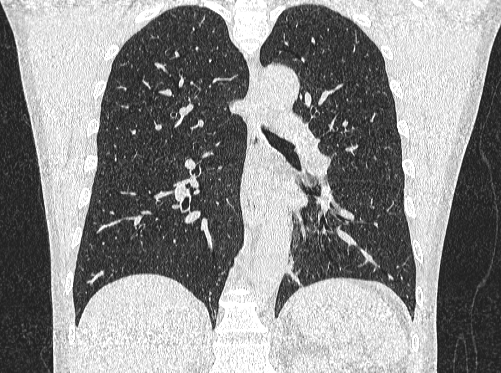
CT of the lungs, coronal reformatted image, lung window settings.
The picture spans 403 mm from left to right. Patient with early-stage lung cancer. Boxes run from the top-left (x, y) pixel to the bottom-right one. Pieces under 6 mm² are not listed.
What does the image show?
Nodule within the lower left lung, about 10 x 9 mm in this plane. Only the margin of the tumor lies in this plane.
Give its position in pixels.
Its bounding box is (285, 261) to (293, 272).